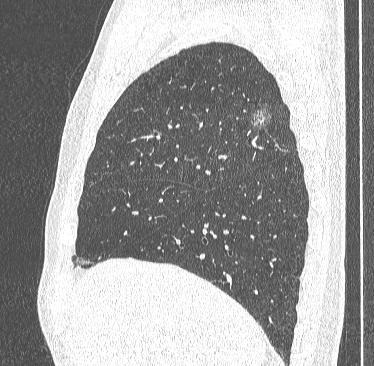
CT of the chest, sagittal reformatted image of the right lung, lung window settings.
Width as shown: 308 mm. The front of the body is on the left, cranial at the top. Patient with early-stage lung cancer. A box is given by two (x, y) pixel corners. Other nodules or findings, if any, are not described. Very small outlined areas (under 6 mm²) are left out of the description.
{"findings": "There is a nodule in the right lung, surrounded by aerated lung, posteriorly, measuring about 2.6 x 2.1 cm on this plane.", "position": "Its bounding box is (251, 103)-(272, 132).", "impression": "In keeping with the known early-stage lung cancer."}